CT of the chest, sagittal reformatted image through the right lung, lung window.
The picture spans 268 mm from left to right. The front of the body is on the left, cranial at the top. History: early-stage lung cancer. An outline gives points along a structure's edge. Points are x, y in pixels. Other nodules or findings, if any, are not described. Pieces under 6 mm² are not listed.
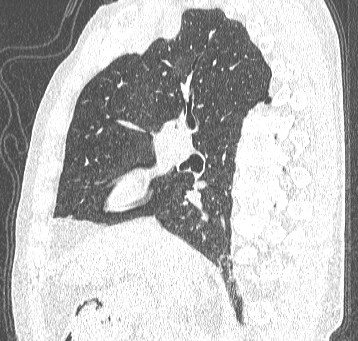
Description: This plane shows a nodule within the upper right lung, about 18 by 16 mm. Outline: 175,55 181,56 181,61 179,63 180,65 182,66 183,64 193,64 193,67 191,68 190,71 188,67 183,68 180,78 176,77 175,72 173,70 173,67 175,64 174,61.
Conclusion: This is the known early-stage lung cancer.